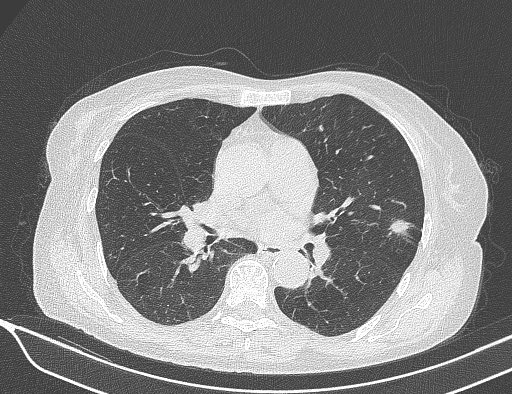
Thoracic CT, axial image at the level of the middle lung zones, lung window (level -600, width 1600 HU).
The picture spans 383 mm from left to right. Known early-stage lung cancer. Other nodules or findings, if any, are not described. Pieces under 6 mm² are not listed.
{"findings": "This slice shows a nodule in the mid left lung, surrounded by aerated lung, about 16 by 12 mm.", "impression": "This is the known early-stage lung cancer."}